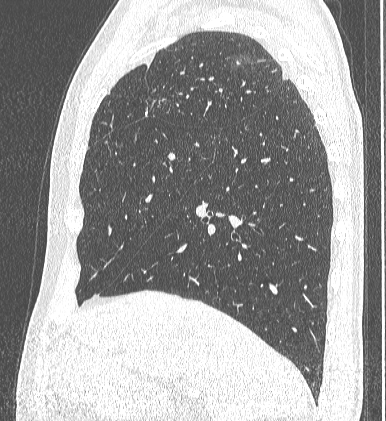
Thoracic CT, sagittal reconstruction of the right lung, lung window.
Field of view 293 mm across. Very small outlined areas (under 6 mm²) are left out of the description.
This plane shows a nodule within the upper right lung, with aerated lung around it, toward the back, about 16 by 10 mm. Primary lung cancer should be considered.